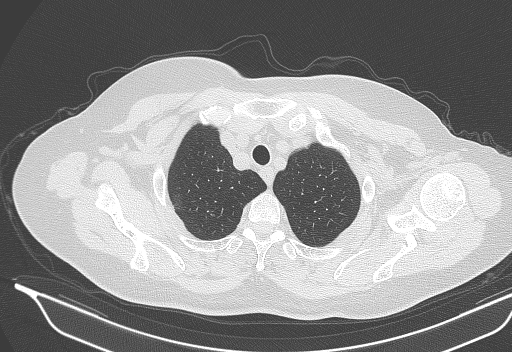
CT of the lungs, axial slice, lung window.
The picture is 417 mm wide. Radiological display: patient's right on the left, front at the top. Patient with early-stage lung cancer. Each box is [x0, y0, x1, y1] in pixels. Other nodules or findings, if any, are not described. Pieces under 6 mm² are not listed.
- Findings: There is a lesion within the upper right lung, measuring about 10 by 6 mm on this slice. The tumor is larger on the slices below.
- Position: [173, 199, 179, 210].